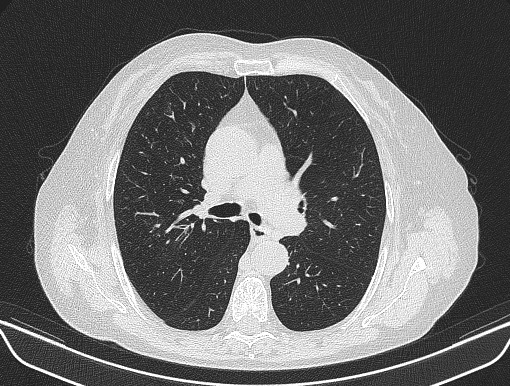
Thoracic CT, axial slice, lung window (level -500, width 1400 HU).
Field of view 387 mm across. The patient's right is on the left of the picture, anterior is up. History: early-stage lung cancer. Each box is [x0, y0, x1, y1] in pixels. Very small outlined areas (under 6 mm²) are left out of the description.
This slice shows a nodule in the mid right lung, surrounded by aerated lung, about 5 x 5 mm. The tumor is larger on the slices below. It lies within [155, 222, 161, 227].